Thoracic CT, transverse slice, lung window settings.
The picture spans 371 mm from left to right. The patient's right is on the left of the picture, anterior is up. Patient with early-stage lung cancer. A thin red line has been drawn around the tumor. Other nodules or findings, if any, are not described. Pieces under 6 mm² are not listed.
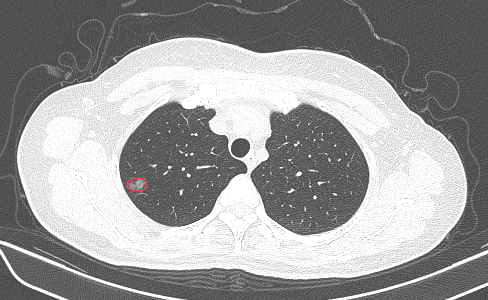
Nodule in the upper right lung, surrounded by aerated lung, about 14 x 10 mm in this plane. This is the known early-stage lung cancer.